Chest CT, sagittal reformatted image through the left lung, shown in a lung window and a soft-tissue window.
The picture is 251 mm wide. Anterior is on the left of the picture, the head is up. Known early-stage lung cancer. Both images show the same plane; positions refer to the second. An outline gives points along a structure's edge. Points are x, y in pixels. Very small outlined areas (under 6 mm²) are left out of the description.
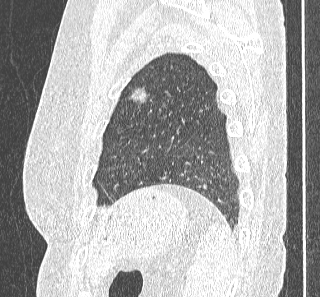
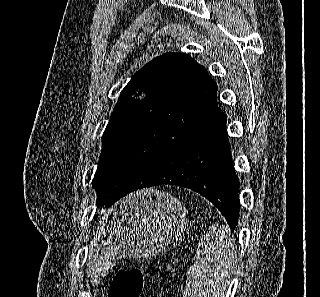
{"findings": "Nodule within the mid left lung, with aerated lung around it, about 16 x 15 mm in this plane.", "position": "Its edge follows 134,87 145,87 145,90 148,92 148,99 143,104 140,104 138,101 134,101 131,99 131,92 134,90.", "impression": "In keeping with the known early-stage lung cancer."}